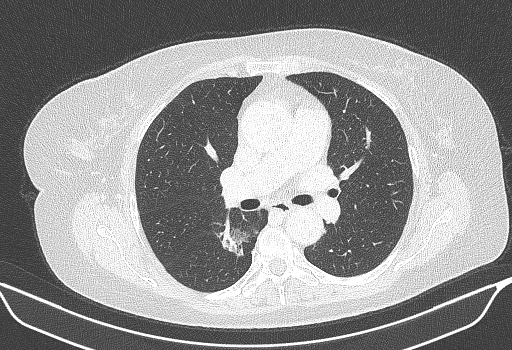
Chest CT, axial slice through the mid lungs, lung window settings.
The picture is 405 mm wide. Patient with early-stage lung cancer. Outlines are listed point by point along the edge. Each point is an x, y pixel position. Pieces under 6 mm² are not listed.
Lesion in the mid right lung, posteriorly, about 28 by 24 mm in this plane. Outline: (233, 228) (235, 229) (237, 228) (240, 230) (244, 229) (254, 236) (252, 239) (249, 239) (246, 241) (248, 246) (243, 250) (244, 253) (241, 256) (230, 254) (227, 250) (227, 248) (226, 247) (223, 248) (220, 244) (222, 236). In keeping with the known early-stage lung cancer.